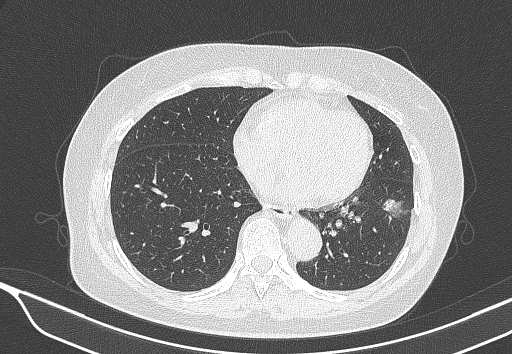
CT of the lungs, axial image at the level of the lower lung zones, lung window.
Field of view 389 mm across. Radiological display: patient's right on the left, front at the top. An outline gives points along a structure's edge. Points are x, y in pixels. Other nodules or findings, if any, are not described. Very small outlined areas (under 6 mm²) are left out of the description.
This slice shows a nodule within the lower left lung, with aerated lung around it, about 1.8 x 1.4 cm. Its edge follows 387,198 389,199 392,198 401,202 402,212 400,215 395,216 392,213 388,213 384,209 383,202. Primary lung cancer should be considered.